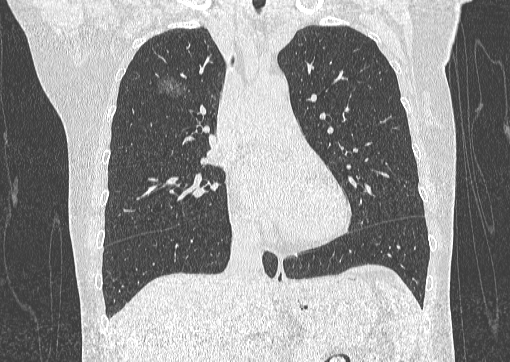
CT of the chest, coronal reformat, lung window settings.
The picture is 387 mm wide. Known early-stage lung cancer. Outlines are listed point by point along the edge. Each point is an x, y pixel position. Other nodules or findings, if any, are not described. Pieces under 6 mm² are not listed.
- Findings: This plane shows a nodule within the upper right lung, with aerated lung around it, about 26 by 18 mm.
- Position: (162, 75) (165, 78) (167, 75) (172, 75) (179, 82) (182, 82) (183, 86) (189, 87) (190, 91) (187, 95) (180, 95) (178, 99) (171, 99) (168, 93) (162, 92) (159, 87) (159, 80).
- Impression: This is the known early-stage lung cancer.